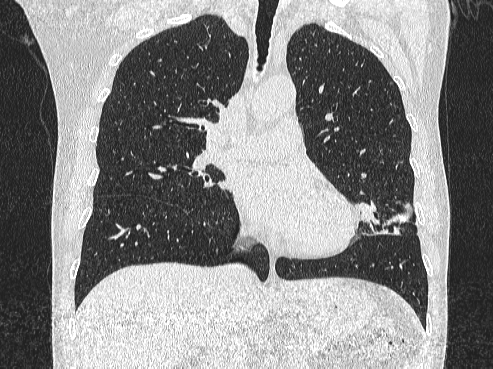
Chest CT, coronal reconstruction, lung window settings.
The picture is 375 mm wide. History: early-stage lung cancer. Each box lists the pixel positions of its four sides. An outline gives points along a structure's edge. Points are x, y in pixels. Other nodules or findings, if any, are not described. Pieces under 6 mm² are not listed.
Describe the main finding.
Two separate areas of tumor are outlined on this plane. The tumor lies within the left lung. Part 1 measures about 23 x 16 mm. Part 2 measures about 5 by 3 mm. In keeping with the known early-stage lung cancer.
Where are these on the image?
Part 1. Outline: (360, 200) (365, 200) (367, 203) (376, 204) (376, 210) (374, 212) (374, 215) (376, 218) (378, 218) (377, 224) (368, 224) (365, 220) (362, 219) (361, 217) (362, 211) (358, 207). Part 2. It lies within left=361, top=191, right=364, bottom=197.